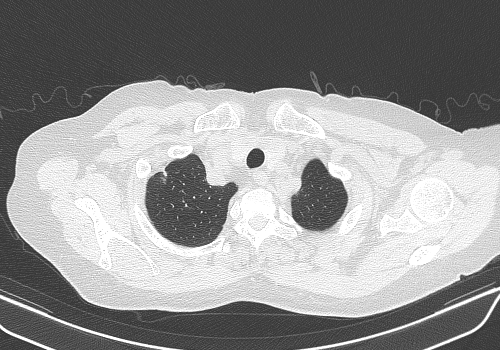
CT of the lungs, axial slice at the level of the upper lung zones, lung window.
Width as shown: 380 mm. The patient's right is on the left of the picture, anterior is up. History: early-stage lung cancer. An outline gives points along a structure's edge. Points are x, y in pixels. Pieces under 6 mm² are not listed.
Findings: This slice shows a nodule in the upper right lung, about 14 by 10 mm. Its outline runs through 159,167 165,168 168,179 167,183 164,183 162,180 157,178.
Conclusion: In keeping with the known early-stage lung cancer.